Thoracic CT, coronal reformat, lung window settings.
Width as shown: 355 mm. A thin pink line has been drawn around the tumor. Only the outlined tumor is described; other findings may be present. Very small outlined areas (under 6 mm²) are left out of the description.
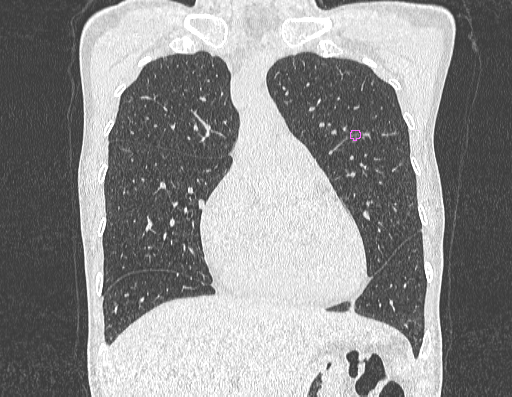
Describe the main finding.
Nodule within the left lung, with aerated lung around it, about 7 x 7 mm in this plane. This plane passes near the tumor's edge.